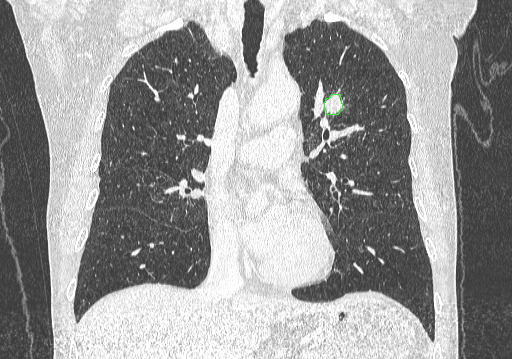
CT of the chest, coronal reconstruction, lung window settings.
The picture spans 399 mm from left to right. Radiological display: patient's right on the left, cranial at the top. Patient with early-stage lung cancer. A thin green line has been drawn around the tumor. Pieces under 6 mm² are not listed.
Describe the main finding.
Nodule within the left lung, about 1.7 x 1.4 cm in this plane. This is the known early-stage lung cancer.